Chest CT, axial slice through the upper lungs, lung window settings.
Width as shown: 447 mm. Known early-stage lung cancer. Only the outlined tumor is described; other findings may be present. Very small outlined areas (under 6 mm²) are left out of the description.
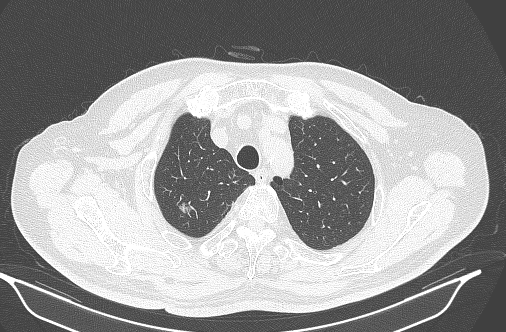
Description: A nodule is seen in the upper right lung, surrounded by aerated lung; it measures about 15 x 9 mm here.
Summary: This is the known early-stage lung cancer.